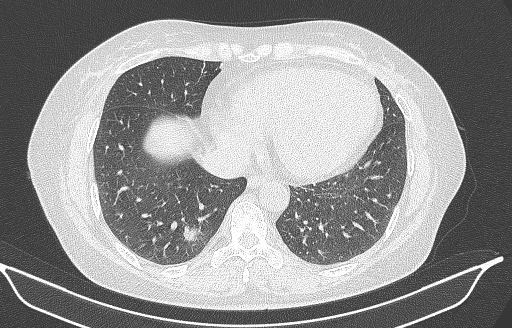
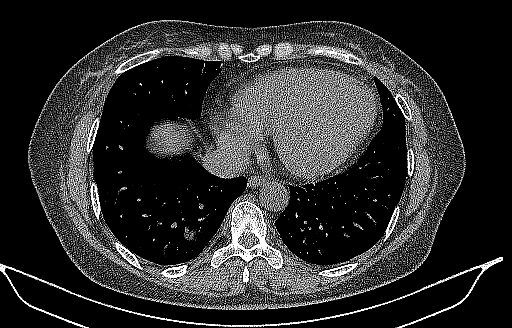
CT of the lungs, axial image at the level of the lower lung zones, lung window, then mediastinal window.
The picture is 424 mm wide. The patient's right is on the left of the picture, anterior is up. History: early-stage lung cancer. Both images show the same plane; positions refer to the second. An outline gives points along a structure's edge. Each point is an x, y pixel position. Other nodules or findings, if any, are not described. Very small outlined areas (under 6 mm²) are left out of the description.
{"findings": "Nodule within the lower right lung, with aerated lung around it, posteriorly, about 17 by 14 mm in this plane.", "position": "186,226 188,227 194,226 198,229 199,231 198,240 188,241 185,238 181,237 180,234 183,231 184,227.", "impression": "In keeping with the known early-stage lung cancer."}